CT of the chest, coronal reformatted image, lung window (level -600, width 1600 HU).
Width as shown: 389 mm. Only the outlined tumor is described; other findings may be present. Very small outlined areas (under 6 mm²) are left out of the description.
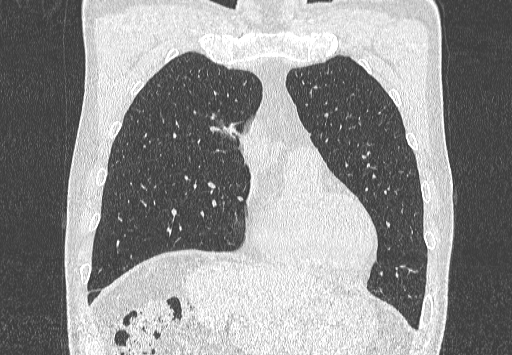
FINDINGS: There is a nodule within the mid right lung, measuring about 2.4 x 2.3 cm on this plane.
IMPRESSION: Suspicious for primary lung cancer.